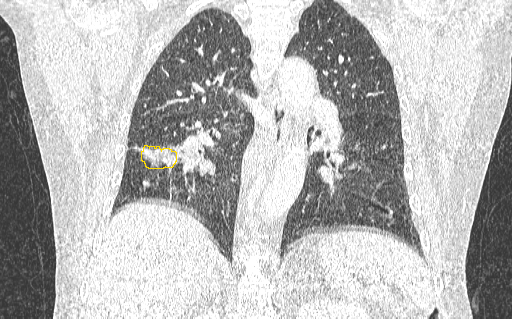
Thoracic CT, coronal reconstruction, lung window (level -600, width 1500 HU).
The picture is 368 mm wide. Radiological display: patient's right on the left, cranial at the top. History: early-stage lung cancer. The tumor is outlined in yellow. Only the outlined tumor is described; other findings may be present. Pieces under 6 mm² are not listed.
FINDINGS: Lesion in the mid right lung, about 25 by 16 mm in this plane. This plane passes near the tumor's edge.